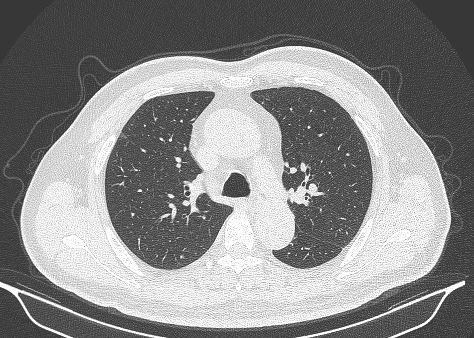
Chest CT, 5 axial slices from top to bottom, lung window.
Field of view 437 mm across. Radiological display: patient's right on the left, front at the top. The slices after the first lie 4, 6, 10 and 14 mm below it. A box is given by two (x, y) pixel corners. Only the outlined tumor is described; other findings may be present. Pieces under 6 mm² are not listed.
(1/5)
A nodule is seen within the upper right lung, with aerated lung around it, toward the front; it measures about 14 by 7 mm here. The tumor is larger on the slices below. Its bounding box is (123, 129)-(135, 139).
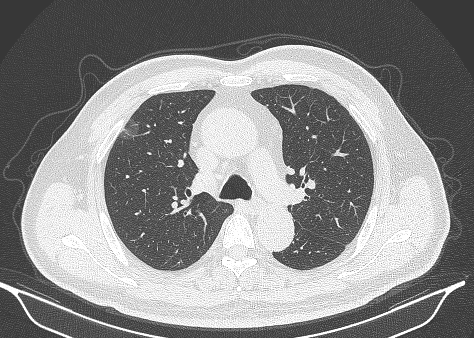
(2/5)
There is a nodule within the right lung, toward the front, measuring about 2.2 x 1.5 cm on this slice. Position: (120, 121)-(139, 142).
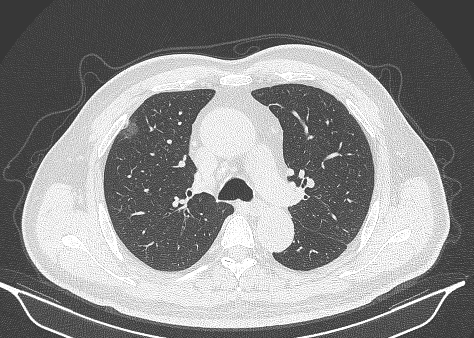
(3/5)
It measures about 2.2 x 1.6 cm on this slice. It lies within (120, 121)-(139, 142).
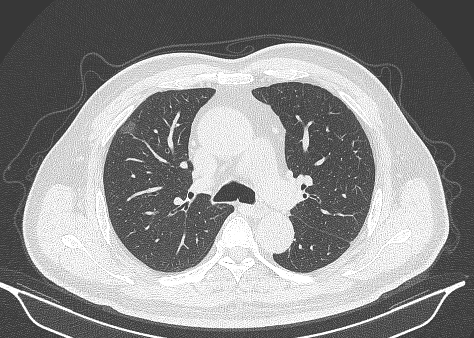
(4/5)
The nodule measures about 19 x 16 mm here. Location on the image: (121, 121)-(136, 138).
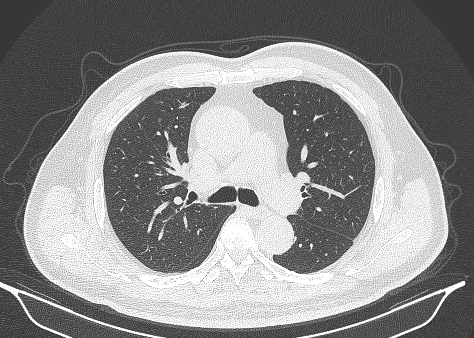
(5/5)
This slice shows a nodule in the right lung, surrounded by aerated lung, toward the front, about 12 x 11 mm. The tumor is larger on the slices above. Position: (123, 126)-(132, 137).
Summary: Nodule measuring 2.2 x 1.6 cm on its widest slice and 16 mm from top to bottom, volume about 2.6 mL. Suspicious for primary lung cancer.